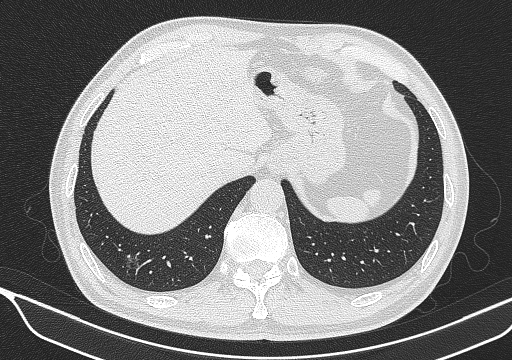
Chest CT, axial image through the lower lungs, lung window.
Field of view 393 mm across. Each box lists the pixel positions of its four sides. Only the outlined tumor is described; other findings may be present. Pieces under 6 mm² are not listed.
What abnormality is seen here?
This slice shows a pure ground-glass nodule in the lower right lung, surrounded by aerated lung, posteriorly, about 1.4 x 1.3 cm. Suspicious for primary lung cancer.
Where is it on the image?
Its bounding box is left=124, top=254, right=139, bottom=269.